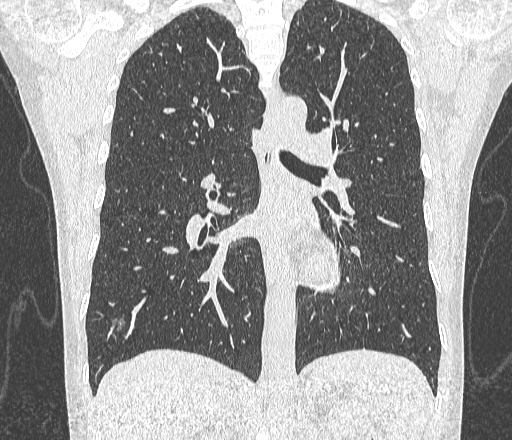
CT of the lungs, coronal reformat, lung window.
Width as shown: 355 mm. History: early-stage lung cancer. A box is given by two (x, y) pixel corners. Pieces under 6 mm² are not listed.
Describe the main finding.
There is a ground-glass nodule in the lower right lung, surrounded by aerated lung, measuring about 12 by 10 mm on this plane. In keeping with the known early-stage lung cancer.
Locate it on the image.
Position: (112, 317)-(124, 332).